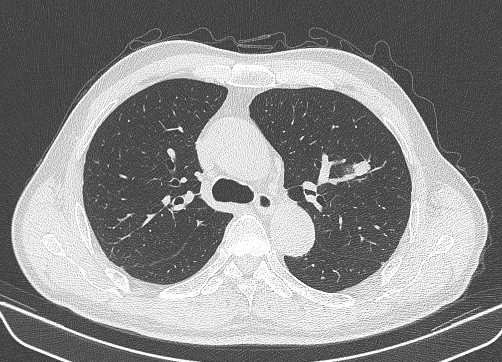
Thoracic CT, axial slice, lung window settings.
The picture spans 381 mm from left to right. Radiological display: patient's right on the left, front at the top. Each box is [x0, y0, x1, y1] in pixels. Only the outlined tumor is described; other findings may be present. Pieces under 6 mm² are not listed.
Findings: A nodule is seen in the left lung, surrounded by aerated lung; it measures about 2.2 x 1.7 cm here. It lies within [344, 161, 370, 182].
Summary: Primary lung cancer should be considered.